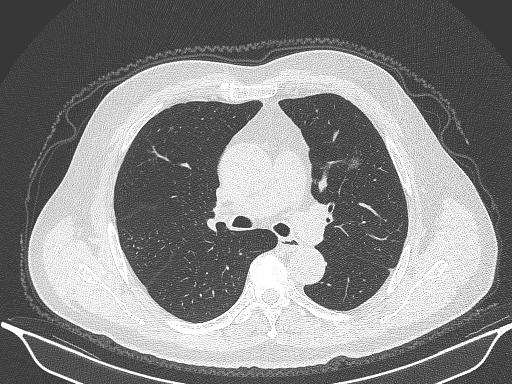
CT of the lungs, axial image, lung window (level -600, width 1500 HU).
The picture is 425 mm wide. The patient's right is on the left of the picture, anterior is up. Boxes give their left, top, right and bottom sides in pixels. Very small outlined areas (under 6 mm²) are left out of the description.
Nodule in the left lung, surrounded by aerated lung, about 1.5 x 1.4 cm in this plane. Location on the image: left=345, top=154, right=362, bottom=170. Suspicious for primary lung cancer.